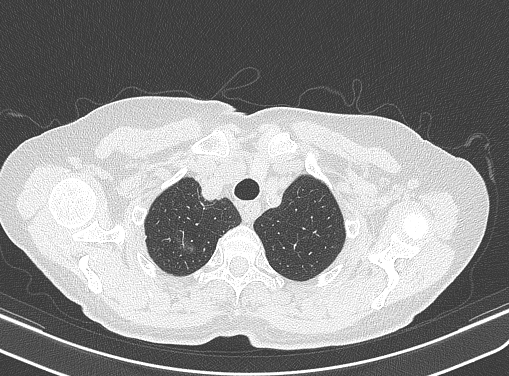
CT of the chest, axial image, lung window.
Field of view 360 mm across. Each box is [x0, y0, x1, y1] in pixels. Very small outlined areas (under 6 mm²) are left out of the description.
- Findings: This slice shows a nodule within the upper right lung, with aerated lung around it, about 13 x 11 mm.
- Position: It lies within [181, 237, 194, 250].
- Impression: Primary lung cancer should be considered.